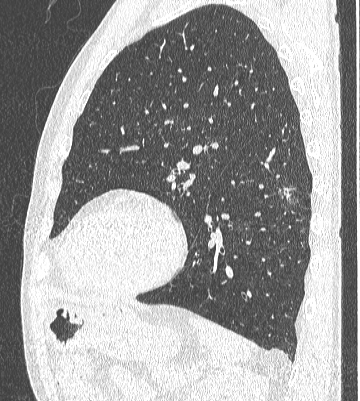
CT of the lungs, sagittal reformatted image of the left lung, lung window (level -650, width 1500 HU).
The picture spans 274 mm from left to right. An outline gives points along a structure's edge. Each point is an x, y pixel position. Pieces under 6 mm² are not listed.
Findings: This plane shows a nodule in the mid left lung, surrounded by aerated lung, toward the back, about 14 by 9 mm. Only the margin of the tumor lies in this plane. Its edge follows 283,184 285,184 286,189 290,191 291,200 288,200 281,196 281,191 283,190 282,187.